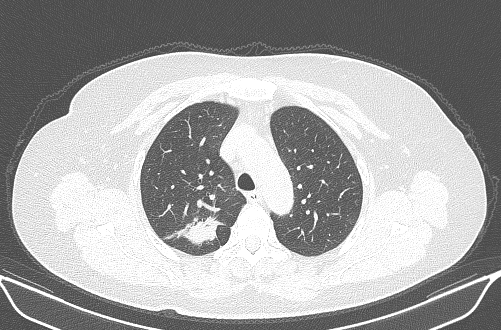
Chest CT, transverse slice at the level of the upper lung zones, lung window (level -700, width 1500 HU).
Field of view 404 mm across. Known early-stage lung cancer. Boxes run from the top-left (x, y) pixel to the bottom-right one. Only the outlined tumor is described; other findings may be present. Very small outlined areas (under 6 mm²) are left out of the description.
Findings: Solid mass in the upper right lung, posteriorly, about 3.3 x 2.2 cm in this plane. Location on the image: (183, 217) to (220, 244).
Summary: This is the known early-stage lung cancer.